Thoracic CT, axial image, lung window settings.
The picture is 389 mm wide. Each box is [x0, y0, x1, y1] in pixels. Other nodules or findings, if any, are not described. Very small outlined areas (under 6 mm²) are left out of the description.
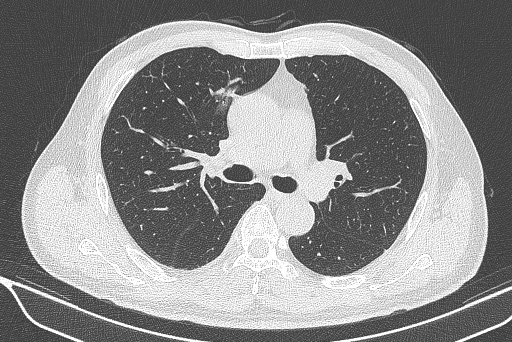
Findings: A nodule is seen within the mid right lung, toward the front; it measures about 27 by 15 mm here. It lies within [216, 85, 238, 117].
Impression: Suspicious for primary lung cancer.